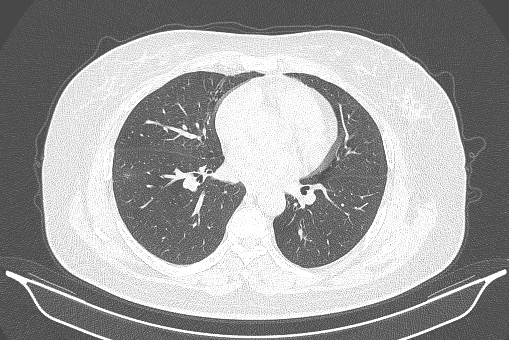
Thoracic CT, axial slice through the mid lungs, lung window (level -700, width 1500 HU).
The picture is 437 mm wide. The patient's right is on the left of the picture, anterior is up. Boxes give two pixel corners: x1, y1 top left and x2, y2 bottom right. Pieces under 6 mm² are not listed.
Description: Nodule within the mid right lung, with aerated lung around it, about 7 x 5 mm in this plane. This slice lies near the lower end of the tumor. Position: x1=123 y1=172 x2=130 y2=177.